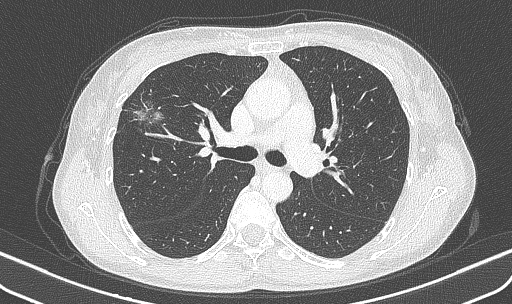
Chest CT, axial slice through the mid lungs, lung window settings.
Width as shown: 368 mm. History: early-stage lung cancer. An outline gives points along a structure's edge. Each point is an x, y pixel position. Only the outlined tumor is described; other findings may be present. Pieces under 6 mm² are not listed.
Description: A nodule is seen in the mid right lung, surrounded by aerated lung; it measures about 2.4 x 2.1 cm here. Its edge follows 146,102 151,103 153,102 156,107 160,109 164,114 162,115 161,122 156,122 153,125 148,125 145,129 142,127 139,129 136,127 138,123 133,120 132,110 137,108 140,104.
Summary: This is the known early-stage lung cancer.